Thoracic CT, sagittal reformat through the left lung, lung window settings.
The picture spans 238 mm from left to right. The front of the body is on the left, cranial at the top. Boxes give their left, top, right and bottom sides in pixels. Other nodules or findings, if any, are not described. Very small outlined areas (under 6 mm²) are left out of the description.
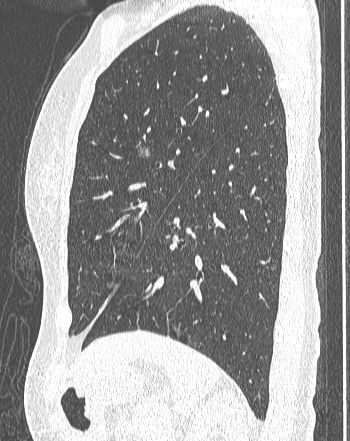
Description: A nodule is seen in the mid left lung, surrounded by aerated lung; it measures about 1.0 x 1.0 cm here. Location on the image: left=137, top=146, right=149, bottom=158.
Summary: Primary lung cancer should be considered.